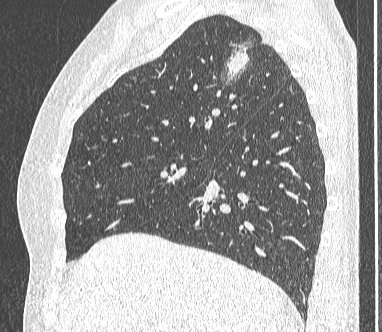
Chest CT, sagittal reformat through the right lung, lung window.
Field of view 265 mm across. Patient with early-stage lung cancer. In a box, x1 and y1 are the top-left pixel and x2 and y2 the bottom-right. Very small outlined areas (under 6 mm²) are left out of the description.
On this image: Mass within the upper right lung, with aerated lung around it, about 33 x 15 mm in this plane. Its bounding box is x1=222 y1=39 x2=250 y2=81.
Summary: In keeping with the known early-stage lung cancer.